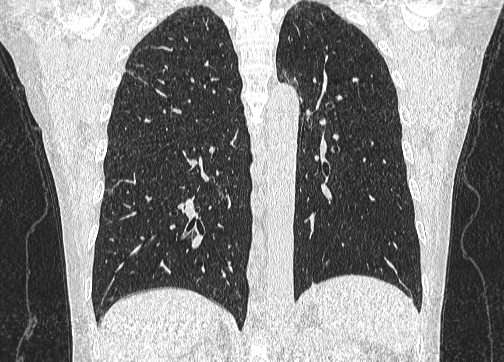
CT of the lungs, coronal reformat, lung window settings.
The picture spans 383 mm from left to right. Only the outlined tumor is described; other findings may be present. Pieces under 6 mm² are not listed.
On this image: There is a nodule within the upper right lung, with aerated lung around it, measuring about 21 x 13 mm on this plane.
Summary: Concerning for primary lung cancer.